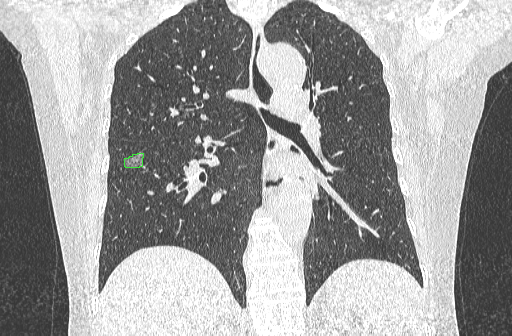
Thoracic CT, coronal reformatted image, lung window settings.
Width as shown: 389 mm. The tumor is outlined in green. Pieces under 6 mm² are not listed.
FINDINGS: A nodule is seen within the mid right lung, with aerated lung around it; it measures about 1.6 x 1.1 cm here.
Conclusion: Suspicious for primary lung cancer.